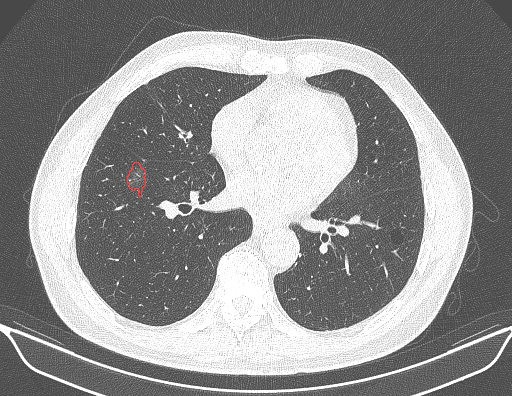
CT of the chest, axial image, lung window.
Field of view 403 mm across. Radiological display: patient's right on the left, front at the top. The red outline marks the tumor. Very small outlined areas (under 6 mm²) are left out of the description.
- Findings: This slice shows a nodule within the right lung, with aerated lung around it, about 26 by 14 mm.
- Impression: Suspicious for primary lung cancer.